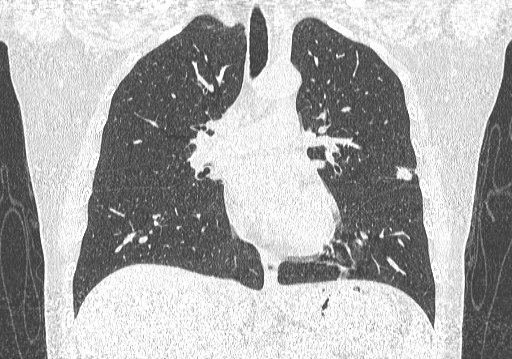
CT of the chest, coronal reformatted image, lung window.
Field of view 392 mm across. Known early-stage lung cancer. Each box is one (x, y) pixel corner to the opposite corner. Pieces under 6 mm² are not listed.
FINDINGS: A solid nodule is seen within the mid left lung, with aerated lung around it; it measures about 12 by 12 mm here. Its bounding box is (397, 168) to (410, 181).
Conclusion: This is the known early-stage lung cancer.